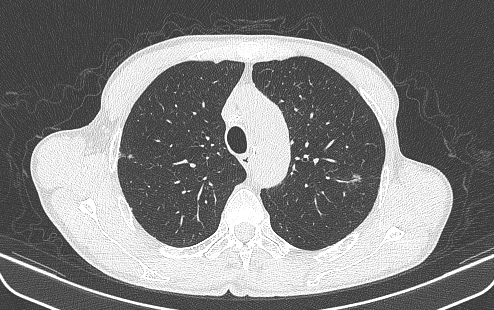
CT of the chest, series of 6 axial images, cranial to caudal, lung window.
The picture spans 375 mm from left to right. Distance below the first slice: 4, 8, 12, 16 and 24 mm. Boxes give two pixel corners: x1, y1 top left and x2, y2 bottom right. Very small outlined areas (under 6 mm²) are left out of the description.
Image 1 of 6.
A lesion is seen within the upper left lung, with aerated lung around it; it measures about 2.2 x 1.1 cm here. Position: x1=335 y1=173 x2=362 y2=186.
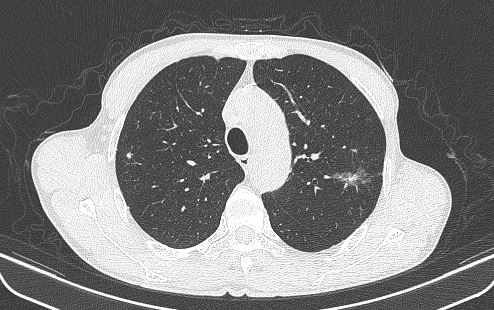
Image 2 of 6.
The mass measures about 30 by 18 mm here. Location on the image: x1=332 y1=166 x2=371 y2=188.
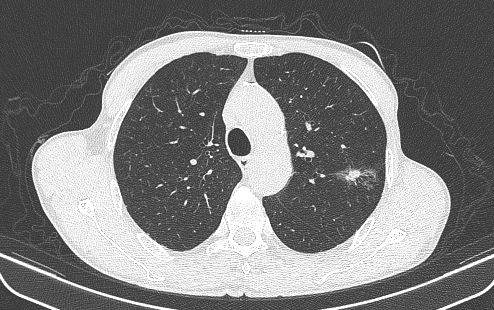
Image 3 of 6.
At this level it is about 3.2 x 1.8 cm. Its bounding box is x1=336 y1=166 x2=377 y2=188.
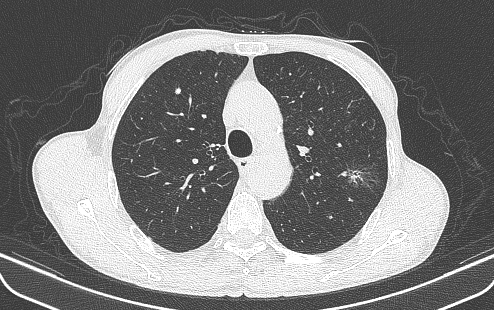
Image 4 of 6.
At this level it is about 27 by 18 mm. Its bounding box is x1=340 y1=166 x2=375 y2=188.
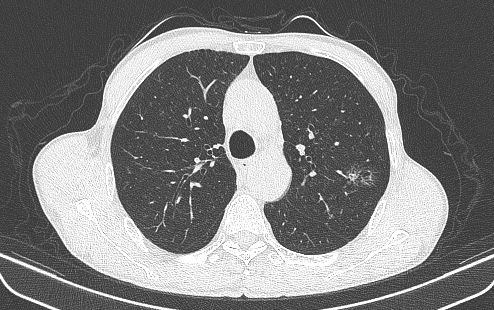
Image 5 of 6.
A lesion is seen in the left lung, surrounded by aerated lung; it measures about 23 x 19 mm here. It lies within x1=344 y1=166 x2=372 y2=188.
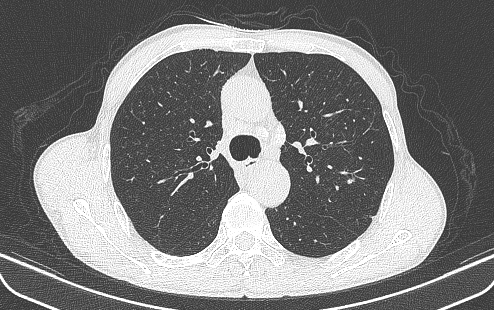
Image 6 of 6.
It measures about 13 by 11 mm on this slice. This slice lies near the lower end of the tumor. Its bounding box is x1=346 y1=174 x2=361 y2=186.
IMPRESSION: The mass measures 32 x 18 mm at its widest and spans 31 mm craniocaudally. Suspicious for primary lung cancer.